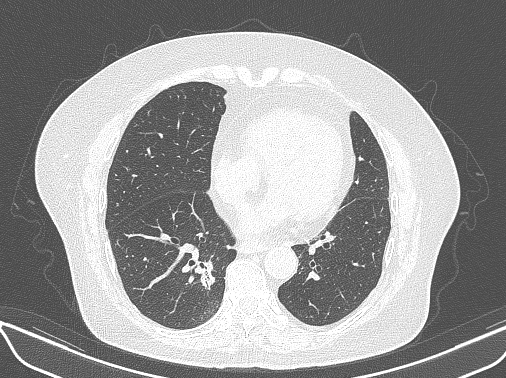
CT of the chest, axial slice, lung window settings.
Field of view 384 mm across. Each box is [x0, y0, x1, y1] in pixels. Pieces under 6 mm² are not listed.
Findings: Solid lesion within the lower right lung, toward the back, about 26 by 21 mm in this plane. It lies within [185, 260, 216, 289].
Summary: Suspicious for primary lung cancer.